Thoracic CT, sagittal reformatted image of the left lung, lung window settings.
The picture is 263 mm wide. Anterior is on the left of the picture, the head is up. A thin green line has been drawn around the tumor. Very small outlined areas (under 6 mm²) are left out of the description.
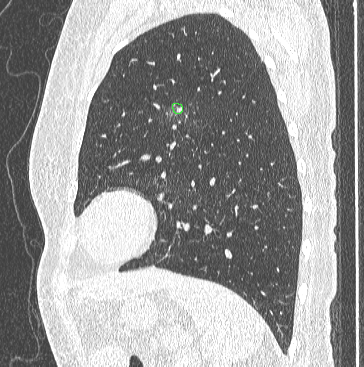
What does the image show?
A nodule is seen in the left lung, surrounded by aerated lung; it measures about 8 by 6 mm here. This plane passes near the tumor's edge.